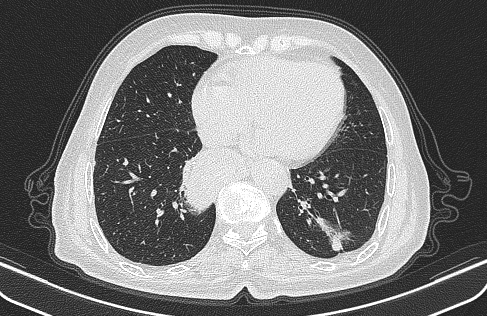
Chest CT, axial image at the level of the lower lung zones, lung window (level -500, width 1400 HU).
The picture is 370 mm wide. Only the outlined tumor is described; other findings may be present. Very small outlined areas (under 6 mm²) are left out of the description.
This slice shows a mass within the lower left lung, with aerated lung around it, toward the back, about 30 by 18 mm. Suspicious for primary lung cancer.